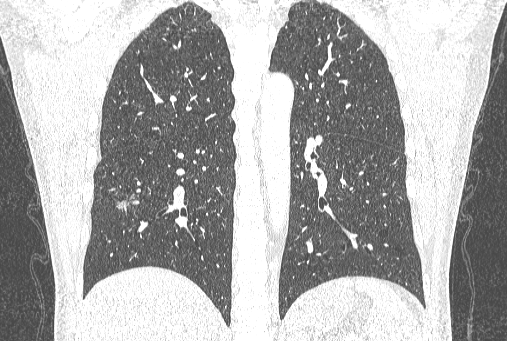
Thoracic CT, coronal reformat, lung window.
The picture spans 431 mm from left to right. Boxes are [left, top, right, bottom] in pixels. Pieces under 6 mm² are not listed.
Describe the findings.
The outlined tumor is cut in two separate parts on this plane. The tumor lies in the lower right lung, surrounded by aerated lung. Part 1 measures about 12 x 9 mm. Part 2 measures about 6 x 2 mm. This plane passes near the tumor's edge.
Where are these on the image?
Part 1. Location on the image: [115, 201, 125, 209]. Part 2. Location on the image: [128, 198, 130, 204].